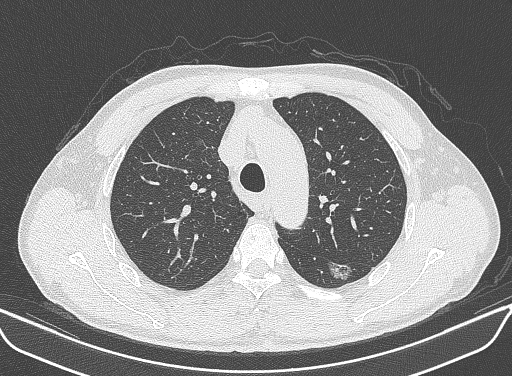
Thoracic CT, axial image through the upper lungs, lung window (level -600, width 1600 HU).
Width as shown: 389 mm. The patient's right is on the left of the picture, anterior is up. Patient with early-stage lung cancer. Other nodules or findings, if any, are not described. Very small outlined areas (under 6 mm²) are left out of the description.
{"findings": "There is a nodule within the upper left lung, with aerated lung around it, toward the back, measuring about 2.0 x 1.4 cm on this slice.", "impression": "This is the known early-stage lung cancer."}